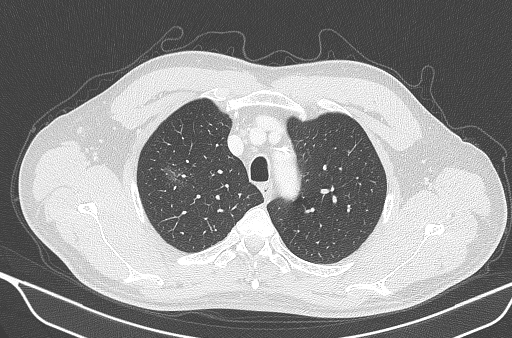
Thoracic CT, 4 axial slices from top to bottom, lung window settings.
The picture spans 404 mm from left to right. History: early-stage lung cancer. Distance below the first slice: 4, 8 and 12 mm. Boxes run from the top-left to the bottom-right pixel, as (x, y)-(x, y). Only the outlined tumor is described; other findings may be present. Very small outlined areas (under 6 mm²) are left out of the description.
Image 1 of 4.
There is a nodule in the upper right lung, surrounded by aerated lung, measuring about 2.2 x 1.4 cm on this slice. Location on the image: (161, 165)-(186, 184).
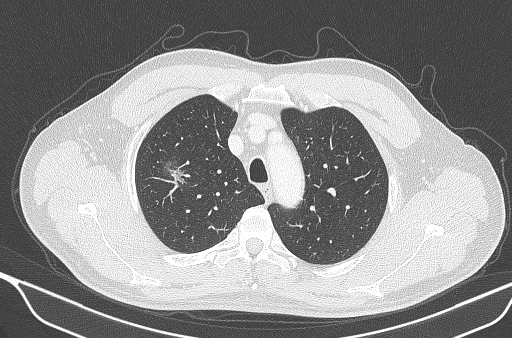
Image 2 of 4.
At this level it is about 23 x 16 mm. It lies within (161, 162)-(189, 184).
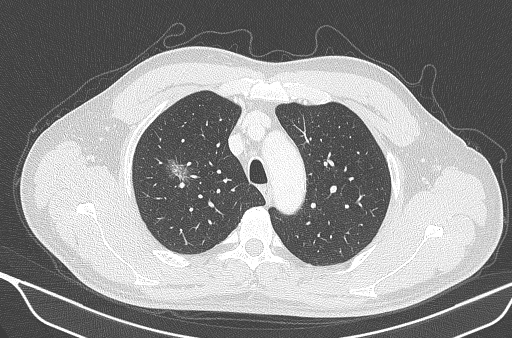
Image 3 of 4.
It measures about 26 x 19 mm on this slice. It lies within (165, 159)-(190, 187).
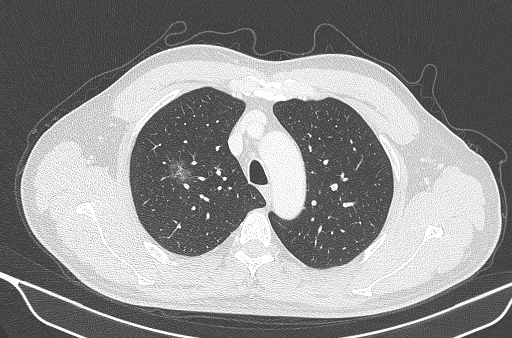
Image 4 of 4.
It measures about 2.1 x 1.6 cm on this slice. Its bounding box is (170, 160)-(190, 183).
Impression: Nodule measuring 26 x 19 mm on its widest slice and 22 mm from top to bottom, volume about 4 mL. This is the known early-stage lung cancer.